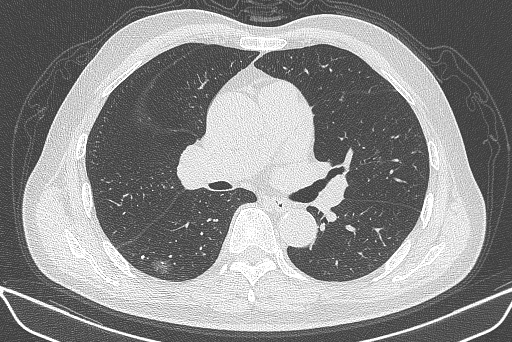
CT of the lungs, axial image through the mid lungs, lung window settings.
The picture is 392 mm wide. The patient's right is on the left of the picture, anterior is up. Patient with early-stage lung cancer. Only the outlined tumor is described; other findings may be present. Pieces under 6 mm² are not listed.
Description: A nodule is seen in the mid right lung, surrounded by aerated lung, posteriorly; it measures about 16 x 14 mm here.
Impression: This is the known early-stage lung cancer.